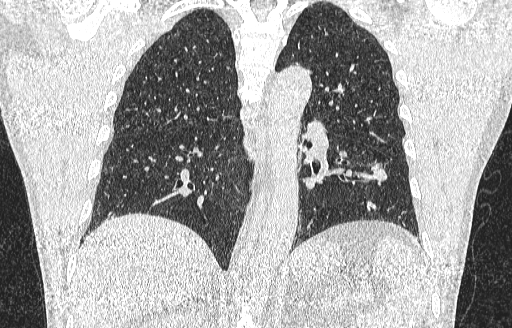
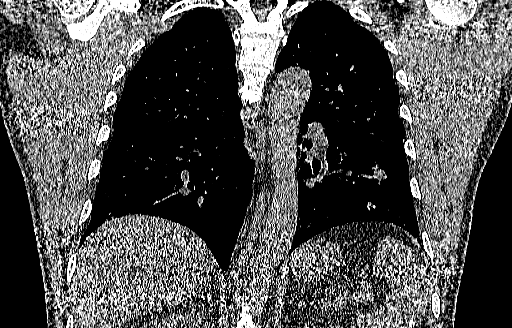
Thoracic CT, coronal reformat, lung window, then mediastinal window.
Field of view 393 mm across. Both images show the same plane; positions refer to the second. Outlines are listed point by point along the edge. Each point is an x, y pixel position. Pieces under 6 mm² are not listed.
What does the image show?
There is a solid nodule in the lower left lung, surrounded by aerated lung, measuring about 18 by 12 mm on this plane. Suspicious for primary lung cancer.
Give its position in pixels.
Outline: 376,164 378,165 381,164 383,170 386,173 385,179 382,185 380,184 377,177 373,179 372,176 371,167 372,165.